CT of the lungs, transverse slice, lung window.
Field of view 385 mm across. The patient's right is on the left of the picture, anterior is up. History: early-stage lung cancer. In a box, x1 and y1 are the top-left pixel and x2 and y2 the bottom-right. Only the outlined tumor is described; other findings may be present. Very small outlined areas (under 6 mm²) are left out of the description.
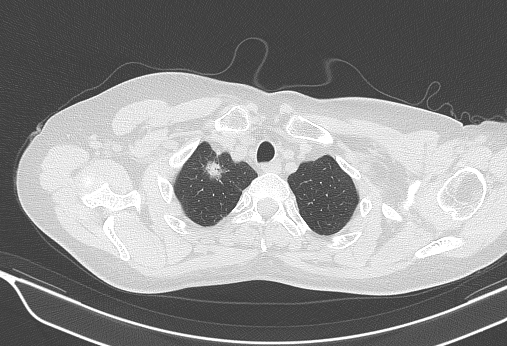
Description: There is a nodule within the upper right lung, with aerated lung around it, measuring about 17 x 15 mm on this slice. Location on the image: x1=205 y1=161 x2=226 y2=179.
IMPRESSION: In keeping with the known early-stage lung cancer.